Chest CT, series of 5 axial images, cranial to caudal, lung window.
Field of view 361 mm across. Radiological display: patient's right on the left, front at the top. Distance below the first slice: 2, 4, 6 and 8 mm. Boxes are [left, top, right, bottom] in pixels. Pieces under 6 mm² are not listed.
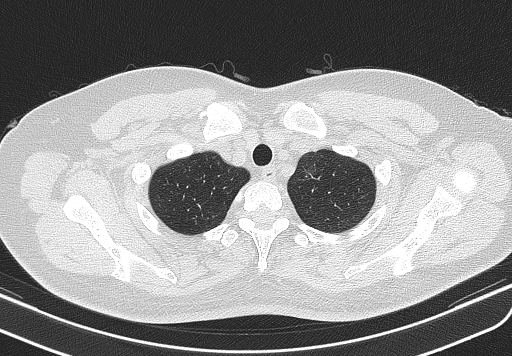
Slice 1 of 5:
There is a nodule within the upper left lung, with aerated lung around it, measuring about 9 by 7 mm on this slice. It lies within [307, 166, 315, 177].
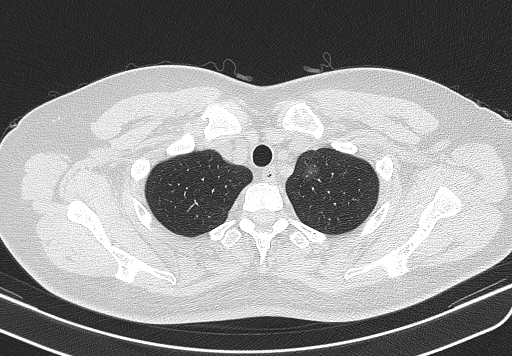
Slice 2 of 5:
There is a nodule within the upper left lung, measuring about 12 x 10 mm on this slice. It lies within [304, 163, 317, 179].
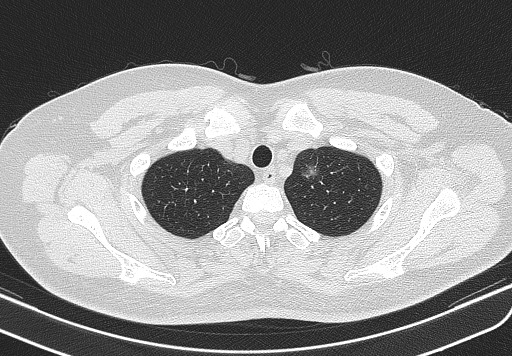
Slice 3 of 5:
The nodule measures about 1.3 x 1.2 cm here. Location on the image: [302, 164, 319, 180].
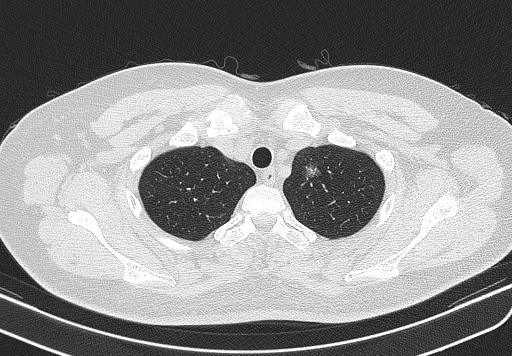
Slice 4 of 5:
It measures about 14 by 12 mm on this slice. Position: [303, 163, 321, 179].
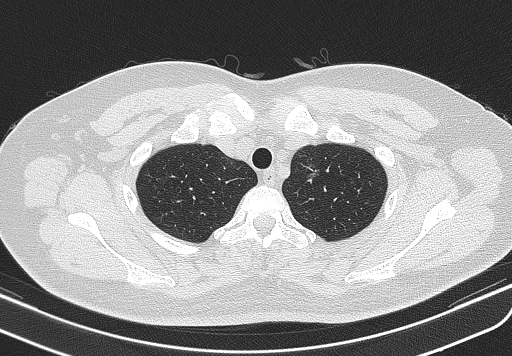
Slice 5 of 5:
A nodule is seen within the upper left lung, with aerated lung around it; it measures about 11 x 11 mm here. Position: [305, 165, 319, 177].
Conclusion: The nodule measures 14 by 12 mm at its widest and spans 12 mm craniocaudally. Concerning for primary lung cancer.